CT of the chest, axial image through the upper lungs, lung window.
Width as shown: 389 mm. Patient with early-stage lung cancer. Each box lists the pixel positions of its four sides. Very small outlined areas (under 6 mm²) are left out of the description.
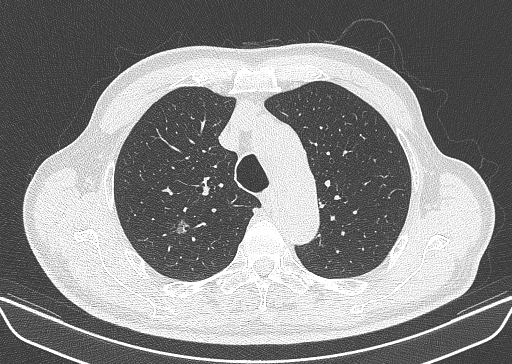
This slice shows a nodule within the upper right lung, with aerated lung around it, toward the back, about 1.4 x 1.2 cm. Location on the image: left=177, top=220, right=193, bottom=236. This is the known early-stage lung cancer.